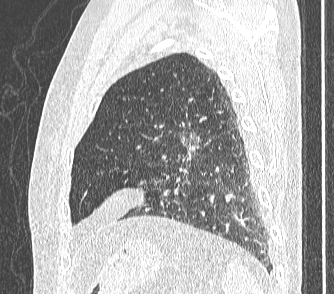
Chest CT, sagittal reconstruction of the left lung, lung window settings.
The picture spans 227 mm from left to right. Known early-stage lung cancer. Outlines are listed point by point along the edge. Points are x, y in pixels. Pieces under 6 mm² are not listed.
Findings: Nodule in the mid left lung, surrounded by aerated lung, about 25 by 20 mm in this plane. Outline: 193,128 196,128 194,133 196,137 207,137 208,142 201,143 200,148 196,150 197,158 187,162 184,161 183,156 190,151 190,147 181,143 180,138 183,136 183,131 186,131 186,136 188,137 190,129.
Impression: This is the known early-stage lung cancer.